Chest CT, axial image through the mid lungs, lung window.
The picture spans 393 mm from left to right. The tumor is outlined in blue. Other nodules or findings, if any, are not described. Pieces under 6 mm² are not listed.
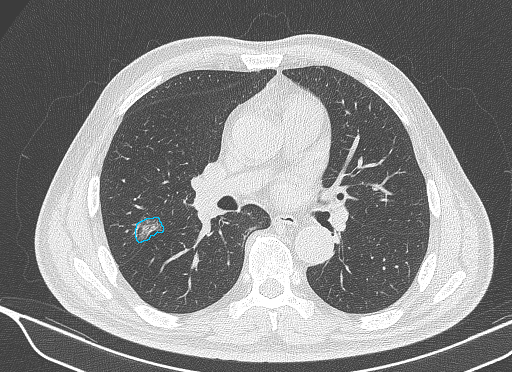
FINDINGS: A nodule is seen within the mid right lung, with aerated lung around it; it measures about 23 by 18 mm here.
Impression: Concerning for primary lung cancer.